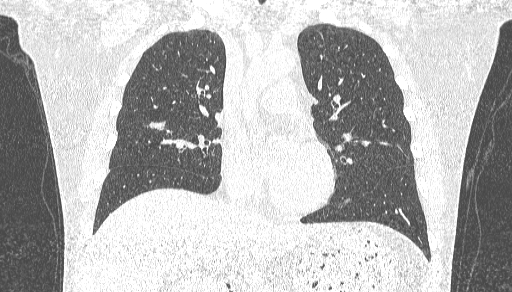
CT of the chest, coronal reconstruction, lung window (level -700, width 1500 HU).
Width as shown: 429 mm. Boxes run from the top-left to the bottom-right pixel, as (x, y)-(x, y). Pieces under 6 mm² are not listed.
{"findings": "There is a solid nodule within the mid right lung, with aerated lung around it, measuring about 15 by 13 mm on this plane.", "position": "(149, 119)-(165, 131).", "impression": "Primary lung cancer should be considered."}